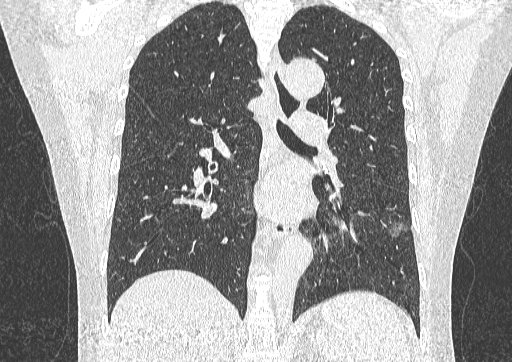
CT of the lungs, coronal reformat, lung window settings.
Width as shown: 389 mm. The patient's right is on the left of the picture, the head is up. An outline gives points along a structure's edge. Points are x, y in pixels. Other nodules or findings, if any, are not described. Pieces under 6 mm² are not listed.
On this image: A nodule is seen in the lower left lung, surrounded by aerated lung; it measures about 14 x 12 mm here. Outline: (387, 224) (394, 224) (396, 226) (401, 226) (400, 236) (390, 236) (389, 230) (386, 228).
Conclusion: Primary lung cancer should be considered.